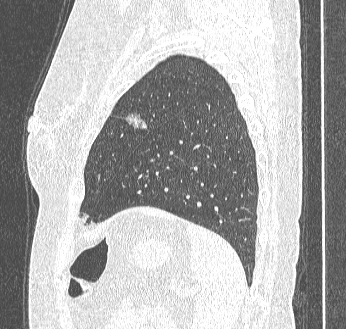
CT of the chest, sagittal reformat through the left lung, lung window settings.
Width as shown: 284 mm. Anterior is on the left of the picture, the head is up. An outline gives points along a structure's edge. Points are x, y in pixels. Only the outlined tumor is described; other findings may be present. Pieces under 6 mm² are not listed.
Description: There is a nodule in the mid left lung, surrounded by aerated lung, toward the front, measuring about 20 x 15 mm on this plane. Outline: (131, 111) (134, 112) (137, 111) (140, 113) (142, 120) (146, 124) (146, 128) (144, 129) (141, 128) (137, 131) (134, 127) (131, 127) (128, 125) (128, 123) (125, 120) (125, 117).
Summary: Concerning for primary lung cancer.